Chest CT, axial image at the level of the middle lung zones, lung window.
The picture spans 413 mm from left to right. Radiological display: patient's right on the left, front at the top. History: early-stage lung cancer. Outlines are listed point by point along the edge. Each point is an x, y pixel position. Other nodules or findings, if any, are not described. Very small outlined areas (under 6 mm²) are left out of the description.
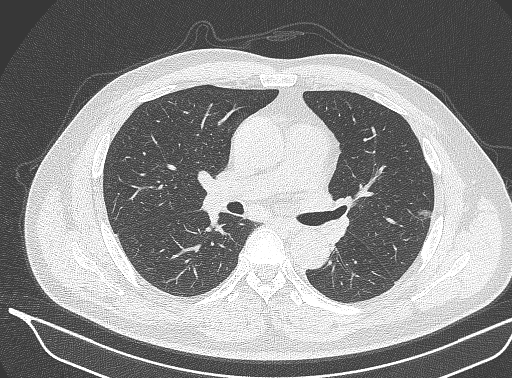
Findings: A nodule is seen in the mid left lung; it measures about 12 by 11 mm here. Its outline runs through (426, 208) (429, 209) (430, 216) (427, 219) (422, 219) (418, 216) (417, 211) (418, 209) (423, 210).
IMPRESSION: In keeping with the known early-stage lung cancer.